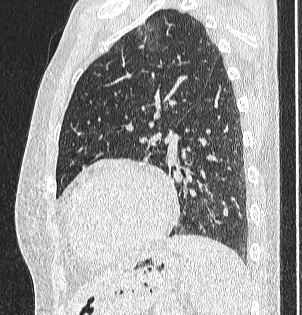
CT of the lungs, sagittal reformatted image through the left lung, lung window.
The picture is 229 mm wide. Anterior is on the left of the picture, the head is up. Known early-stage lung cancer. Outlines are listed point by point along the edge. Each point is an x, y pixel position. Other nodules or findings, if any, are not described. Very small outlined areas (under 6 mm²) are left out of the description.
Nodule in the upper left lung, surrounded by aerated lung, about 30 x 20 mm in this plane. Outline: 157,16 160,18 160,29 158,32 160,46 157,49 155,48 153,41 152,50 145,53 140,46 141,37 138,35 138,32 139,30 145,28 145,22 153,22 154,18. In keeping with the known early-stage lung cancer.